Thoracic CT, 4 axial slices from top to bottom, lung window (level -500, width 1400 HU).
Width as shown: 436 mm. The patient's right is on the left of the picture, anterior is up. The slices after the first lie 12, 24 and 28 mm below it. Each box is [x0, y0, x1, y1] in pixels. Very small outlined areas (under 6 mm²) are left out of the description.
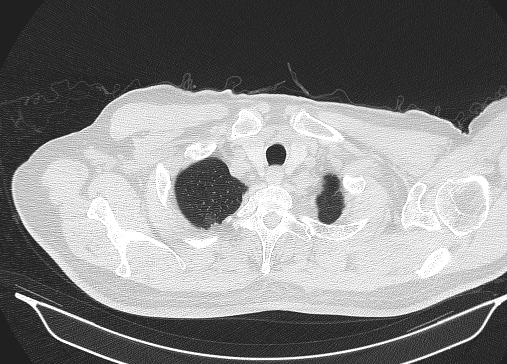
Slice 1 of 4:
A nodule is seen within the upper right lung, with aerated lung around it; it measures about 6 x 6 mm here. This slice lies near the upper end of the tumor. Its bounding box is [212, 215, 217, 221].
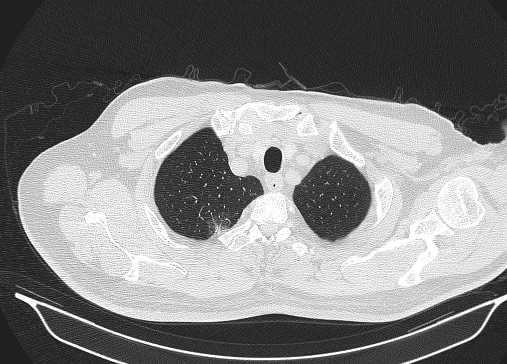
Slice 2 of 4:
This slice shows a nodule within the upper right lung, toward the back, about 22 by 19 mm.
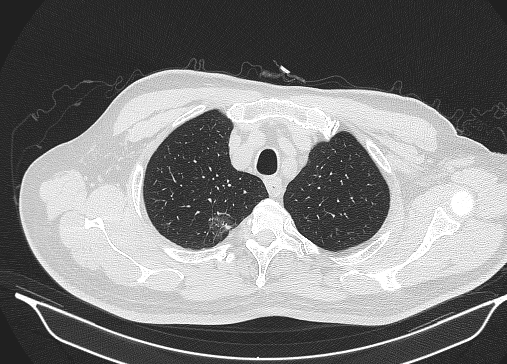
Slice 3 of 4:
The nodule measures about 28 x 23 mm here.
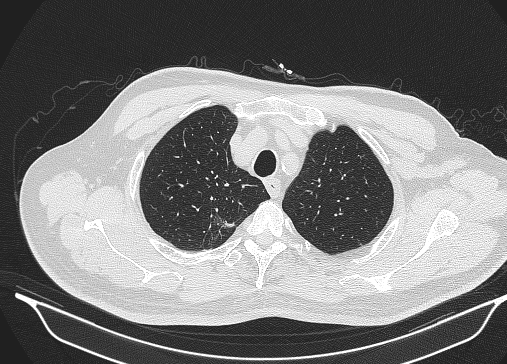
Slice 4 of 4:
It measures about 2.2 x 1.6 cm on this slice.
IMPRESSION: Nodule measuring 2.8 x 2.3 cm on its widest slice and 38 mm from top to bottom, volume about 8.1 mL. Concerning for primary lung cancer.